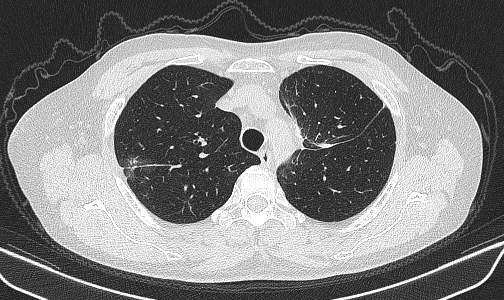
Thoracic CT, axial image, lung window settings.
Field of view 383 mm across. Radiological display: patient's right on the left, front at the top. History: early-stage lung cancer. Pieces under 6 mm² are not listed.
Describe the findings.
There is a nodule within the upper right lung, measuring about 27 by 22 mm on this slice. This is the known early-stage lung cancer.